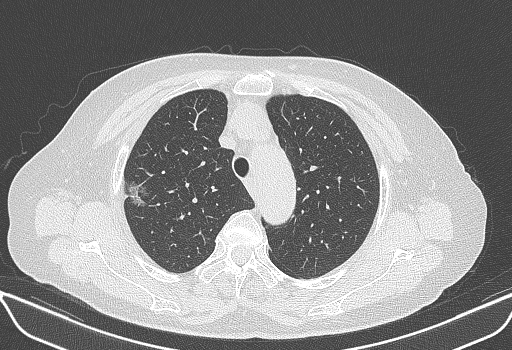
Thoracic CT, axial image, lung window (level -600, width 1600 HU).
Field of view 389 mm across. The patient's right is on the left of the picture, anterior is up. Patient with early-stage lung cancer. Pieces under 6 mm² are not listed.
FINDINGS: Nodule in the right lung, surrounded by aerated lung, about 17 by 15 mm in this plane.
Summary: This is the known early-stage lung cancer.